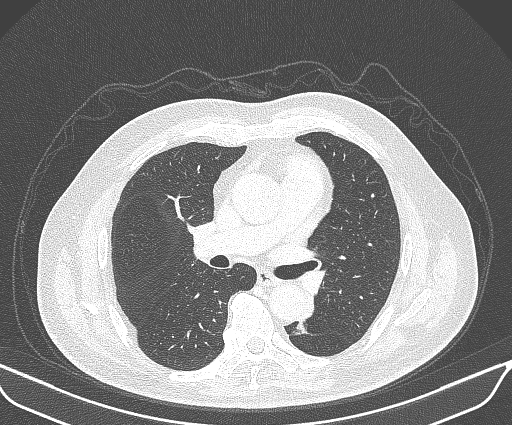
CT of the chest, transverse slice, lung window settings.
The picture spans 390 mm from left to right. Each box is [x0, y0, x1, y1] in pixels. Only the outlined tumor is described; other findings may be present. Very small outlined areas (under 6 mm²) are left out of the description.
There is a lesion in the mid left lung, posteriorly, measuring about 12 by 11 mm on this slice. The tumor is larger on the slices below. Location on the image: [296, 321, 309, 334].